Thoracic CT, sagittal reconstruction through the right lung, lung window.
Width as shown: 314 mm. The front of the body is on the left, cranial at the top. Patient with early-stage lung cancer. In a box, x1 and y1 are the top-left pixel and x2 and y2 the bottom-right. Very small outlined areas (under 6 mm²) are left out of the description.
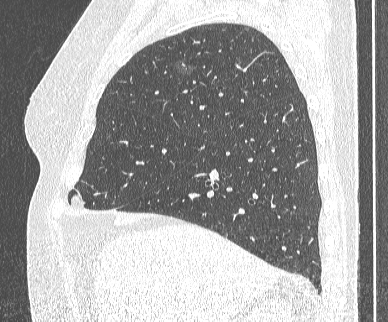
Nodule in the upper right lung, surrounded by aerated lung, about 16 by 16 mm in this plane. Its bounding box is x1=174 y1=58 x2=192 y2=74. In keeping with the known early-stage lung cancer.